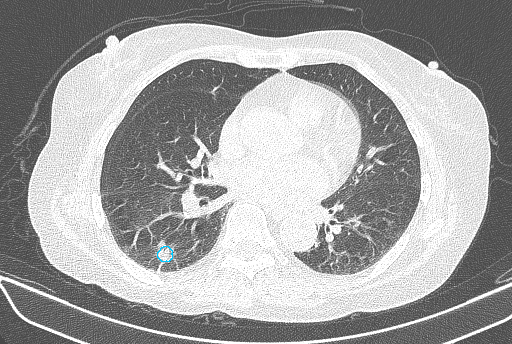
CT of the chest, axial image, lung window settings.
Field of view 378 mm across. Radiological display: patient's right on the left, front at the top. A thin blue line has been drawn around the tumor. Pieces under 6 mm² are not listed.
Description: Solid nodule in the right lung, surrounded by aerated lung, posteriorly, about 1.1 x 1.1 cm in this plane.
Impression: Primary lung cancer should be considered.